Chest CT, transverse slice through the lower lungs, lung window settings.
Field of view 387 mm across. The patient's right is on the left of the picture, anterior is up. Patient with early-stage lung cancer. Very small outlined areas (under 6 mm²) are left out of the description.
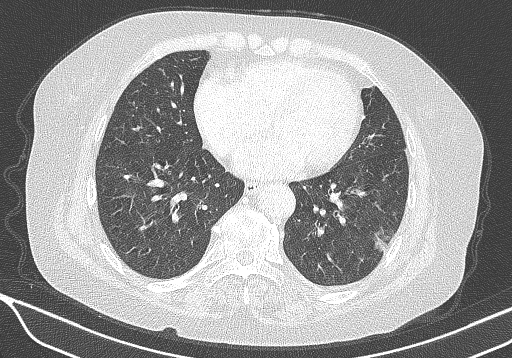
This slice shows a nodule in the lower left lung, toward the back, about 19 by 16 mm. This is the known early-stage lung cancer.